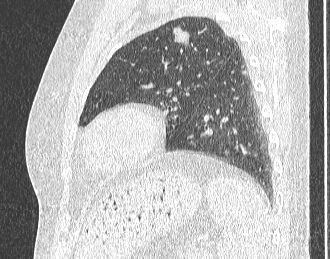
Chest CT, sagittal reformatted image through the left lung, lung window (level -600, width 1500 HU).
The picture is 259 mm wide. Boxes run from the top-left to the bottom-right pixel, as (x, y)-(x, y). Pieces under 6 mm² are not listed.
Description: This plane shows a solid nodule in the upper left lung, surrounded by aerated lung, about 2.0 x 1.4 cm. It lies within (173, 24)-(190, 45).
Summary: Primary lung cancer should be considered.